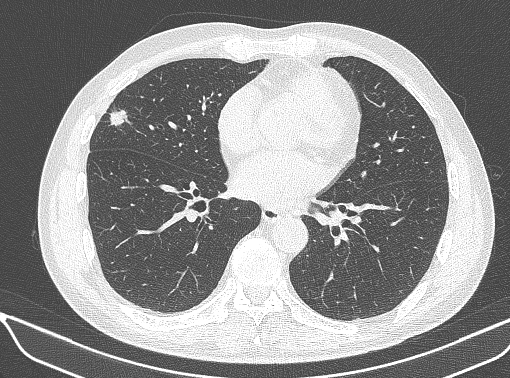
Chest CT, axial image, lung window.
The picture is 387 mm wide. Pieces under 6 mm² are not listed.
{"findings": "There is a solid nodule in the right lung, surrounded by aerated lung, anteriorly, measuring about 17 x 15 mm on this slice.", "impression": "Primary lung cancer should be considered."}